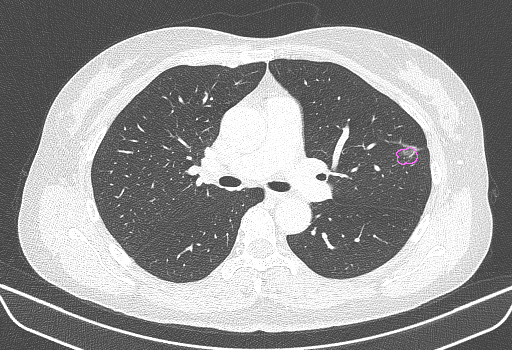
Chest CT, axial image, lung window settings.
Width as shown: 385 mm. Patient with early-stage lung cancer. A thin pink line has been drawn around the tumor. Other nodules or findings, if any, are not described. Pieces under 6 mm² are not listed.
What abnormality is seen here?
Nodule in the mid left lung, surrounded by aerated lung, about 15 x 13 mm in this plane. This is the known early-stage lung cancer.